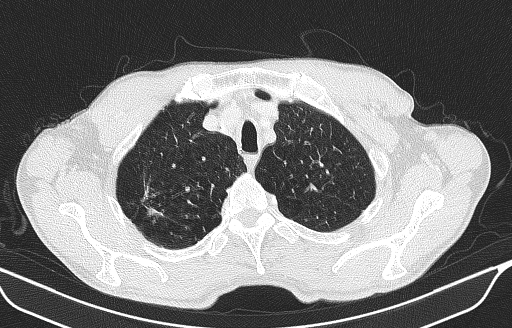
CT of the chest, transverse slice at the level of the upper lung zones, lung window (level -500, width 1400 HU).
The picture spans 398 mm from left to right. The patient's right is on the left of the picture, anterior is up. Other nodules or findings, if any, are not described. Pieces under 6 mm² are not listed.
A nodule is seen within the upper right lung, with aerated lung around it; it measures about 22 x 9 mm here. The tumor is larger on the slices below.